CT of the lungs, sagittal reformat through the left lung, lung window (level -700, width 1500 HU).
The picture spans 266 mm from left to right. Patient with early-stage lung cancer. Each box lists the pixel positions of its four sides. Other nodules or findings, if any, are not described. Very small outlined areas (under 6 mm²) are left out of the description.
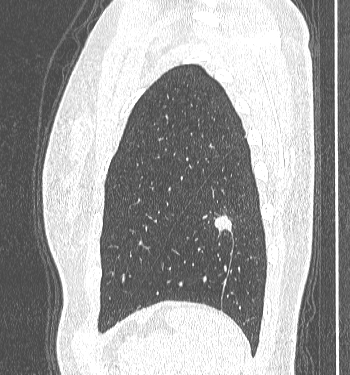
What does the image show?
A solid nodule is seen within the left lung, with aerated lung around it, posteriorly; it measures about 16 x 13 mm here. In keeping with the known early-stage lung cancer.
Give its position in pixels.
Its bounding box is left=213, top=216, right=232, bottom=231.